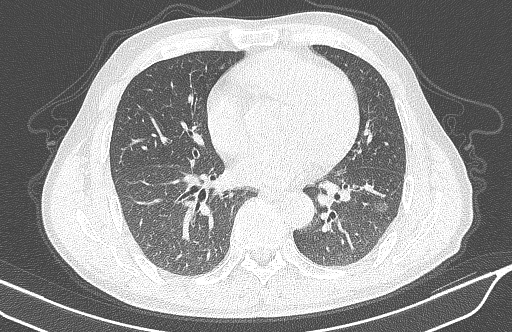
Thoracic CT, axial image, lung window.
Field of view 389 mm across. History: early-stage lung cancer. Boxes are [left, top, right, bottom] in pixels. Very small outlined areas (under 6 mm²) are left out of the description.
On this image: There is a nodule within the lower left lung, with aerated lung around it, toward the back, measuring about 13 x 11 mm on this slice. Position: [374, 200, 388, 215].
Conclusion: In keeping with the known early-stage lung cancer.